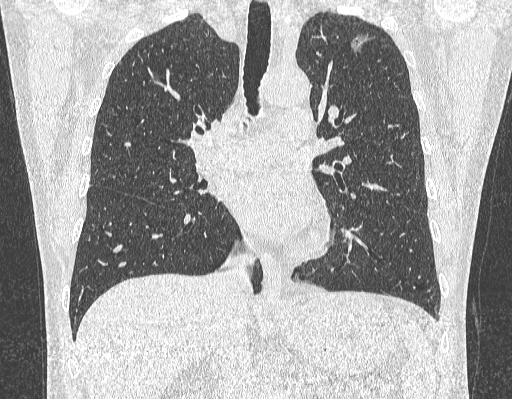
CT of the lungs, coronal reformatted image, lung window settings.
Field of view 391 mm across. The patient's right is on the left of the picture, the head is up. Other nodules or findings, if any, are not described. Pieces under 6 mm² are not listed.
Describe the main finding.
A nodule is seen in the upper left lung, surrounded by aerated lung; it measures about 19 x 13 mm here. Primary lung cancer should be considered.